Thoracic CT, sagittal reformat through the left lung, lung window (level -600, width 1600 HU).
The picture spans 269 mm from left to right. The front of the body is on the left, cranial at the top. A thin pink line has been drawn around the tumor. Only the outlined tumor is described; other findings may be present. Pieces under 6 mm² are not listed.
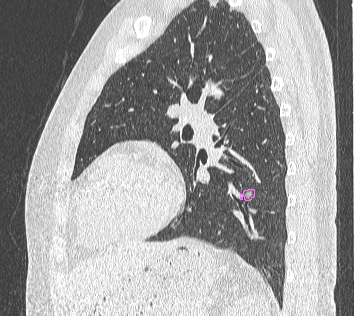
There is a nodule within the lower left lung, with aerated lung around it, toward the back, measuring about 9 x 8 mm on this plane. Only the margin of the tumor lies in this plane.